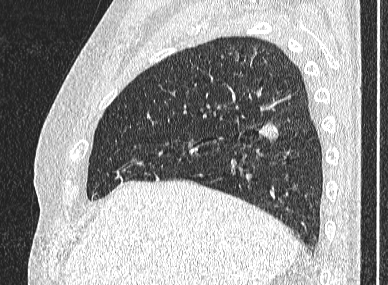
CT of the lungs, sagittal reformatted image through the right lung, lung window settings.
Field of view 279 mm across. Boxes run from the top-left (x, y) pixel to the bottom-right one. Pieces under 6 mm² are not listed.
FINDINGS: Solid nodule within the mid right lung, with aerated lung around it, toward the back, about 16 by 15 mm in this plane. Its bounding box is (259, 122) to (279, 140).
Impression: Suspicious for primary lung cancer.